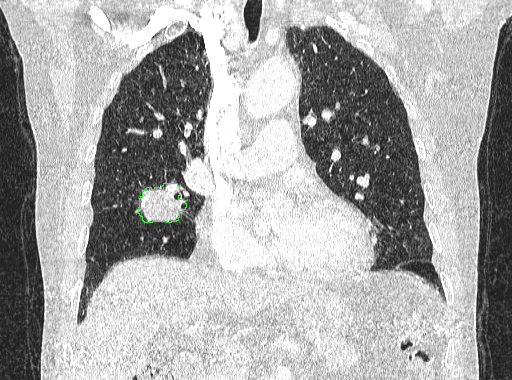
CT of the chest, coronal reformatted image, lung window (level -500, width 1400 HU).
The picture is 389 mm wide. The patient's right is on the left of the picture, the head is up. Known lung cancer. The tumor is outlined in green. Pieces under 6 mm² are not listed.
FINDINGS: There is a solid mass within the right lung, with aerated lung around it, measuring about 37 by 34 mm on this plane.
Summary: This is the known lung cancer.